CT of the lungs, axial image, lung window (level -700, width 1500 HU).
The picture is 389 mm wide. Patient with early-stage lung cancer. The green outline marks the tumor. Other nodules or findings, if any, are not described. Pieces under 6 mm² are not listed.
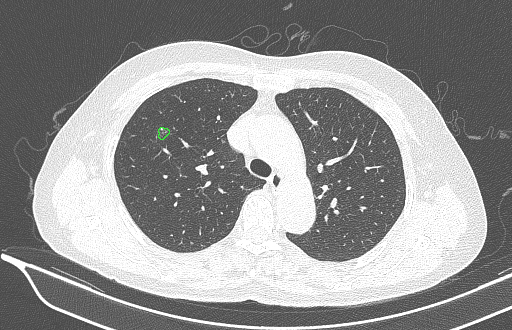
A nodule is seen in the upper right lung, surrounded by aerated lung, anteriorly; it measures about 9 by 8 mm here. The tumor is larger on the slices above.